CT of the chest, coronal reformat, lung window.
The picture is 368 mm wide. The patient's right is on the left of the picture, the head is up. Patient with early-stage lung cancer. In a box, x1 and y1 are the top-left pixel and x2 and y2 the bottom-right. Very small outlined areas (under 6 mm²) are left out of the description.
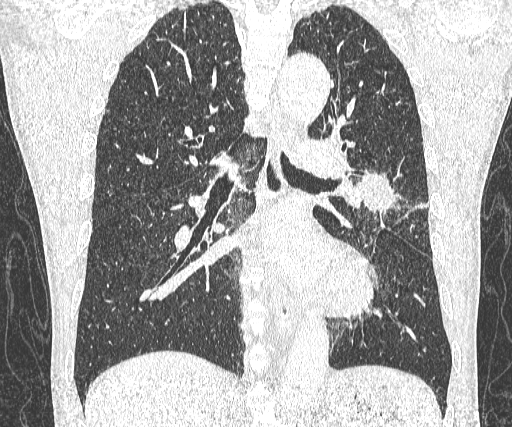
FINDINGS: This plane shows a solid mass within the mid left lung, about 36 x 27 mm. Location on the image: x1=349 y1=174 x2=396 y2=212.
Conclusion: This is the known early-stage lung cancer.